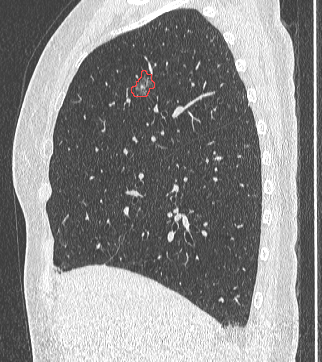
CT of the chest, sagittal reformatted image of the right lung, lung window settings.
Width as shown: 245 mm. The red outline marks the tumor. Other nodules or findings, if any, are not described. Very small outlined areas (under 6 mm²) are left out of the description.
- Findings: There is a nodule within the upper right lung, with aerated lung around it, measuring about 20 by 15 mm on this plane.
- Impression: Suspicious for primary lung cancer.